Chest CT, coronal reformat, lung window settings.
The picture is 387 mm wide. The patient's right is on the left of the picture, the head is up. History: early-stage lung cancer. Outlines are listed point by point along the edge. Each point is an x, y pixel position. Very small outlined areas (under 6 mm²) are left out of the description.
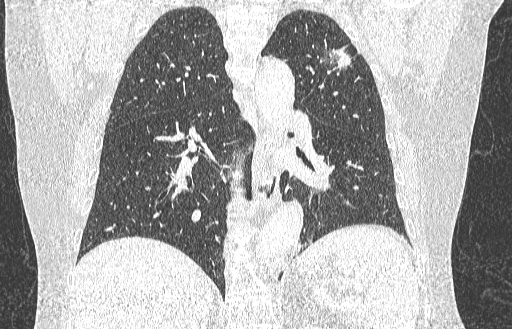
This plane shows a lesion within the upper left lung, with aerated lung around it, about 29 by 22 mm. Its outline runs through 327,46 336,46 337,48 338,46 343,46 344,52 351,54 353,57 352,65 351,66 349,65 348,68 340,69 337,68 334,69 328,66 326,69 326,65 320,63 318,60 319,56 318,50 325,49. This is the known early-stage lung cancer.